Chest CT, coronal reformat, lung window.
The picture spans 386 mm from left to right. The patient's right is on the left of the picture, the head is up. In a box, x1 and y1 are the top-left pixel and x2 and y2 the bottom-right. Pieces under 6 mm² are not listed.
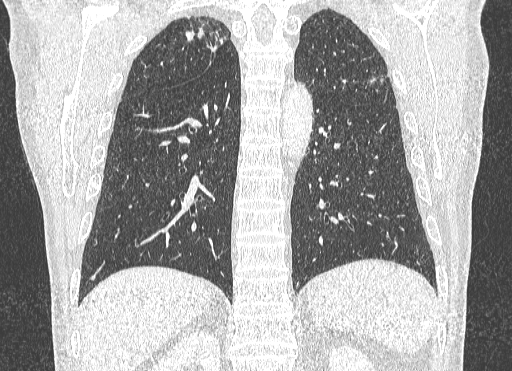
- Findings: There is a lesion in the upper left lung, surrounded by aerated lung, measuring about 11 by 9 mm on this plane. This plane passes near the tumor's edge.
- Position: x1=370 y1=72 x2=383 y2=83.